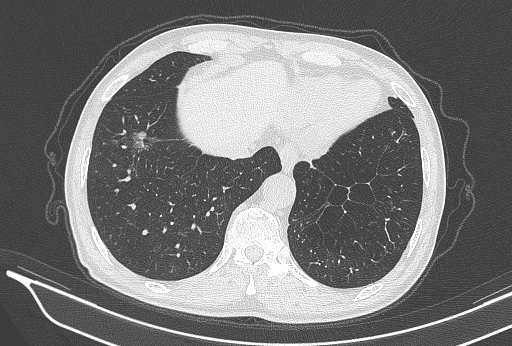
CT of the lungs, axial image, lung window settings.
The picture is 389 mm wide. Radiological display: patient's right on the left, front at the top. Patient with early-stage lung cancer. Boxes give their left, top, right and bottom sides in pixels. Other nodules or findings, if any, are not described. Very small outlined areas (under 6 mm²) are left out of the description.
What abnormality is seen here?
There is a nodule in the lower right lung, surrounded by aerated lung, measuring about 2.3 x 1.7 cm on this slice. In keeping with the known early-stage lung cancer.
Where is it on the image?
Location on the image: left=133, top=131, right=161, bottom=152.